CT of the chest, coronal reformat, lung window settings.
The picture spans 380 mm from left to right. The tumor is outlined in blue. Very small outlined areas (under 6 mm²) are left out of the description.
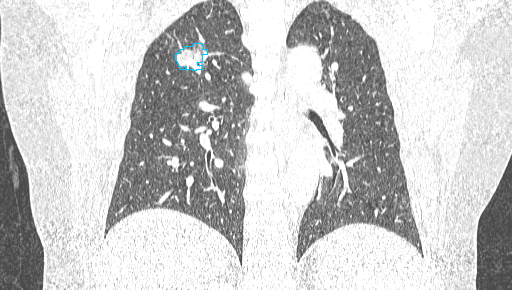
Description: Solid nodule within the upper right lung, with aerated lung around it, about 24 by 21 mm in this plane.
Impression: Primary lung cancer should be considered.